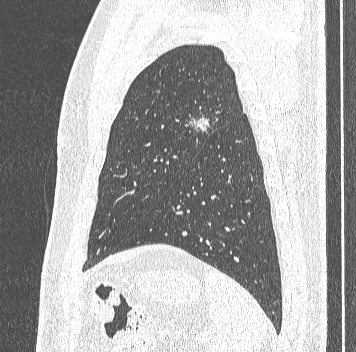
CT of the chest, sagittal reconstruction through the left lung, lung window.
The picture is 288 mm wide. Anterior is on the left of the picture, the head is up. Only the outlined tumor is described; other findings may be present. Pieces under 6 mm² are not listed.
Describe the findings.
There is a nodule within the mid left lung, with aerated lung around it, measuring about 19 x 18 mm on this plane. Suspicious for primary lung cancer.